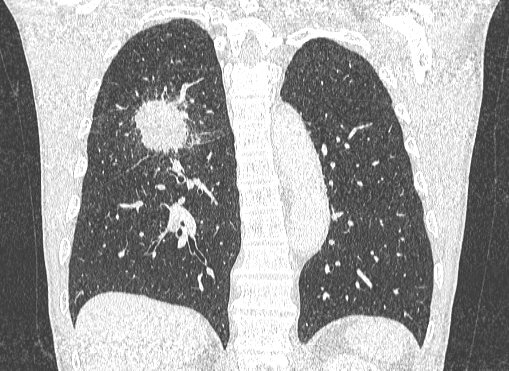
CT of the chest, coronal reformat, lung window (level -600, width 1600 HU).
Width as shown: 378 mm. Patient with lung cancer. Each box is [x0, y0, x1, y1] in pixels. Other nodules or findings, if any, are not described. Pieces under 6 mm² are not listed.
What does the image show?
A solid mass is seen within the right lung, with aerated lung around it; it measures about 47 x 41 mm here. This is the known lung cancer.
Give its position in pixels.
Its bounding box is [132, 93, 191, 151].